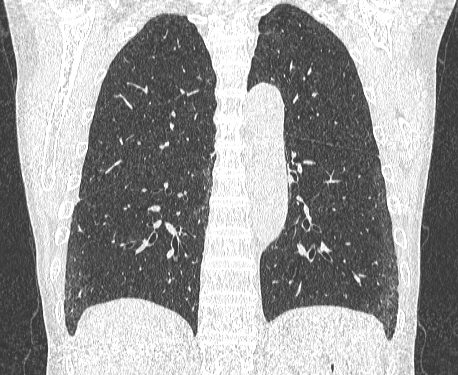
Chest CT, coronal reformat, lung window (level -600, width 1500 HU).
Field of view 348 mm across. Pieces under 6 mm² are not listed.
{"findings": "Lesion in the upper left lung, about 2.3 x 2.0 cm in this plane. This plane passes near the tumor's edge."}